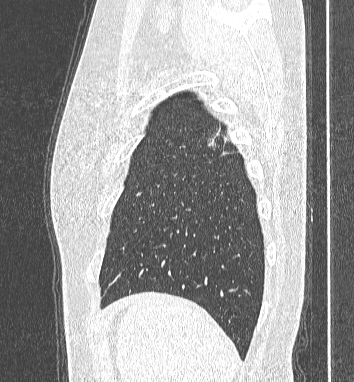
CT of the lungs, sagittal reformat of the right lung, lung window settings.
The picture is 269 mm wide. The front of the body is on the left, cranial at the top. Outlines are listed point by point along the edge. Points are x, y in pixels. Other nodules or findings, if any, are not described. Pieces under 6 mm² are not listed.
On this image: Nodule in the mid right lung, surrounded by aerated lung, about 1.7 x 1.0 cm in this plane. Its edge follows (218, 128) (221, 130) (220, 137) (218, 140) (215, 139) (213, 141) (216, 145) (215, 148) (213, 149) (207, 145) (207, 140) (208, 137) (212, 136) (215, 130).
Summary: Suspicious for primary lung cancer.